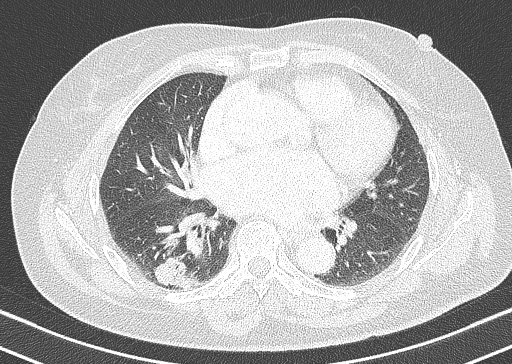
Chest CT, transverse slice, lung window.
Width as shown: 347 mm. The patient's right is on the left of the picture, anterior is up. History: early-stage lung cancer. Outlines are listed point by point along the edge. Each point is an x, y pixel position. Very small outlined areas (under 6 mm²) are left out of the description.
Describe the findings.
A solid lesion is seen within the right lung, toward the back; it measures about 2.9 x 2.1 cm here. In keeping with the known early-stage lung cancer.
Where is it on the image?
Its edge follows 165,257 175,258 183,262 186,270 188,271 186,272 191,273 193,278 195,276 195,284 191,287 167,287 160,283 155,277 155,272 158,264.